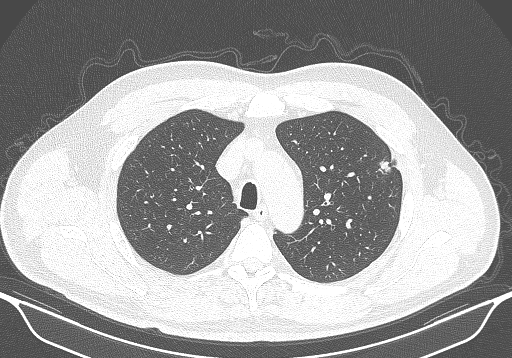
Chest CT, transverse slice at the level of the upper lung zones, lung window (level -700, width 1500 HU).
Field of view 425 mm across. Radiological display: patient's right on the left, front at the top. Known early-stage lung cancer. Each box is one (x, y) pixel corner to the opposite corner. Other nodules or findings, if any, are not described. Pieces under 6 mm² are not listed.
- Findings: This slice shows a solid nodule in the upper left lung, surrounded by aerated lung, about 13 x 10 mm.
- Position: (379, 160) to (390, 174).
- Impression: In keeping with the known early-stage lung cancer.